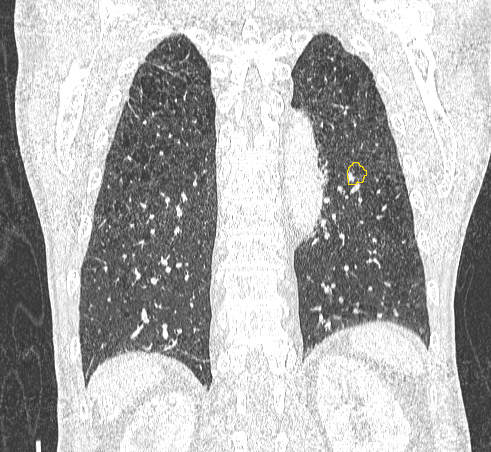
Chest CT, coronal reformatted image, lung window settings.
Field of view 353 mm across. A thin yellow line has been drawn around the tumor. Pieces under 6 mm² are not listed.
FINDINGS: Nodule in the mid left lung, surrounded by aerated lung, about 1.6 x 1.3 cm in this plane.
Conclusion: Suspicious for primary lung cancer.